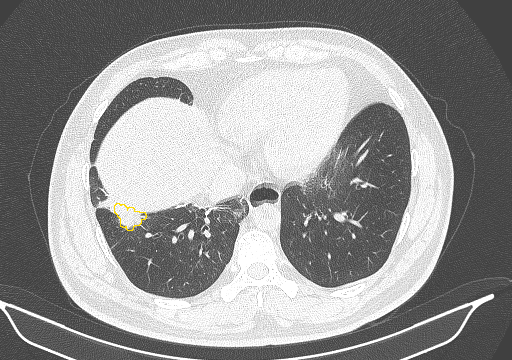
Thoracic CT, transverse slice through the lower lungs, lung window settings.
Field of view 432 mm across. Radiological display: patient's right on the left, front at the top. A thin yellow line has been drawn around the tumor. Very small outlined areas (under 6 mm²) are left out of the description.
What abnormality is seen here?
Lesion within the lower right lung, about 2.8 x 1.9 cm in this plane. Concerning for primary lung cancer.